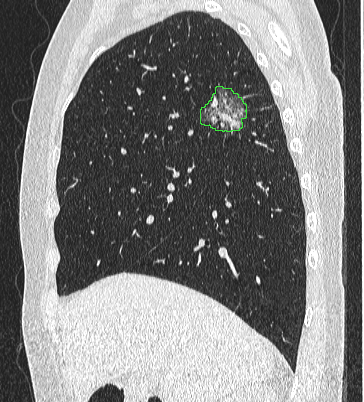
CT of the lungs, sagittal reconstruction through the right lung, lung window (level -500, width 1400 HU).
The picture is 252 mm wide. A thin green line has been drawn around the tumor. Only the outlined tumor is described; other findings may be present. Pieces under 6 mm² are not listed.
Mass in the right lung, surrounded by aerated lung, posteriorly, about 33 by 33 mm in this plane. Concerning for primary lung cancer.